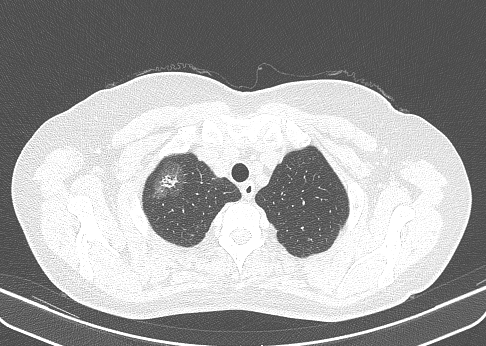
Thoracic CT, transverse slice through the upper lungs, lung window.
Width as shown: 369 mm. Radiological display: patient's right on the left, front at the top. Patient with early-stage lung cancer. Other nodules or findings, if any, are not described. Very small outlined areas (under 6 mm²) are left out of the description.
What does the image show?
A mass is seen within the upper right lung, with aerated lung around it; it measures about 3.2 x 2.2 cm here. In keeping with the known early-stage lung cancer.